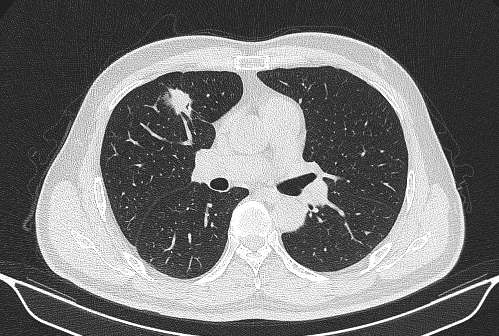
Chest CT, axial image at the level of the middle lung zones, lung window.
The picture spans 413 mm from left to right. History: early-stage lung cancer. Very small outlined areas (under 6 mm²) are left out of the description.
Solid nodule in the mid right lung, surrounded by aerated lung, anteriorly, about 2.8 x 2.2 cm in this plane. This is the known early-stage lung cancer.